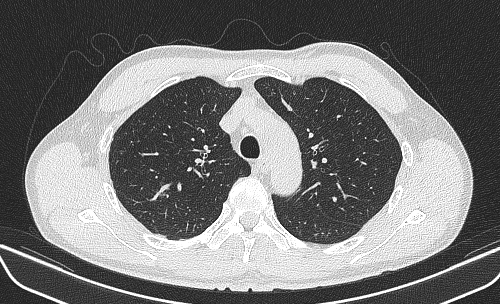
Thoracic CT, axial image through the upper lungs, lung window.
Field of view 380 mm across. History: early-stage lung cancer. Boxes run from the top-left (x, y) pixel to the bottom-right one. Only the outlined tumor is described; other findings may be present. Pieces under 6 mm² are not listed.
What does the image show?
Nodule in the upper right lung, surrounded by aerated lung, about 11 by 10 mm in this plane. This is the known early-stage lung cancer.
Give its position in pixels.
Position: (157, 184) to (169, 197).